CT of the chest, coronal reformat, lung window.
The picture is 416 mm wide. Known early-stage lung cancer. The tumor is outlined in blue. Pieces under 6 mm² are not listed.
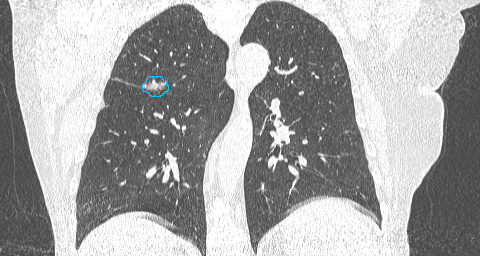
Findings: A nodule is seen in the right lung, surrounded by aerated lung; it measures about 22 by 17 mm here.
IMPRESSION: In keeping with the known early-stage lung cancer.